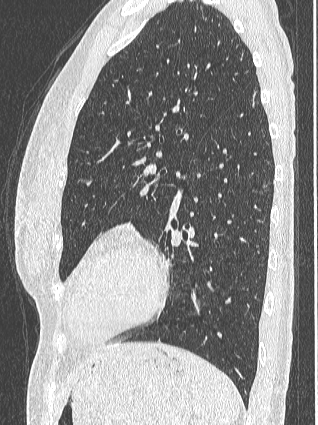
Thoracic CT, sagittal reformatted image through the left lung, lung window.
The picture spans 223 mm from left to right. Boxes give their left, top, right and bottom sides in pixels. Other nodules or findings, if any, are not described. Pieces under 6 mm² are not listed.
{"findings": "Lesion within the upper left lung, with aerated lung around it, about 14 x 8 mm in this plane. Only the margin of the tumor lies in this plane.", "position": "Its bounding box is left=180, top=86, right=198, bottom=96."}